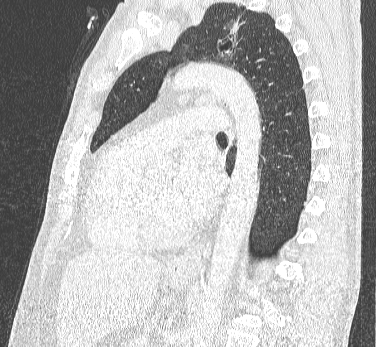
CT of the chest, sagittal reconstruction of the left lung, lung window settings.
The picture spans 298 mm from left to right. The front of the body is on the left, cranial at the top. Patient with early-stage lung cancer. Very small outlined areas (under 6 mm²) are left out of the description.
On this image: This plane shows a mass in the upper left lung, about 37 x 21 mm.
Conclusion: This is the known early-stage lung cancer.